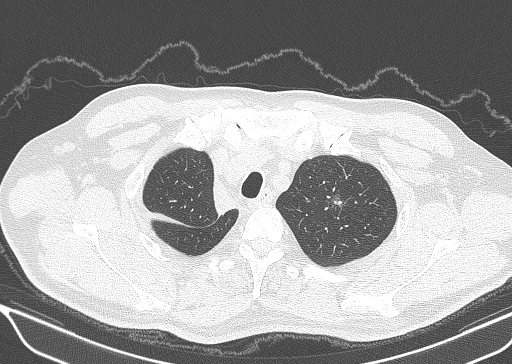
CT of the lungs, transverse slice through the upper lungs, lung window.
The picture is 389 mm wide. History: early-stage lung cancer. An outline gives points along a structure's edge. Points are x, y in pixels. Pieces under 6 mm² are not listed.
- Findings: There is a nodule in the upper left lung, surrounded by aerated lung, measuring about 16 x 11 mm on this slice.
- Position: Its outline runs through (335, 194) (339, 196) (340, 200) (343, 198) (346, 200) (345, 207) (343, 208) (340, 208) (337, 206) (334, 207) (331, 204) (327, 203) (327, 200) (330, 199).
- Impression: In keeping with the known early-stage lung cancer.